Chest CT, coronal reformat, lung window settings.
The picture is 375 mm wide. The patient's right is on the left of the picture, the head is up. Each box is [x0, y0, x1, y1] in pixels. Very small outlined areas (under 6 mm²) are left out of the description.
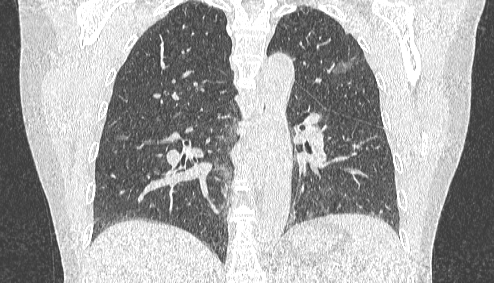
There is a nodule within the upper left lung, with aerated lung around it, measuring about 2.1 x 1.3 cm on this plane. It lies within [334, 55, 355, 74]. Suspicious for primary lung cancer.